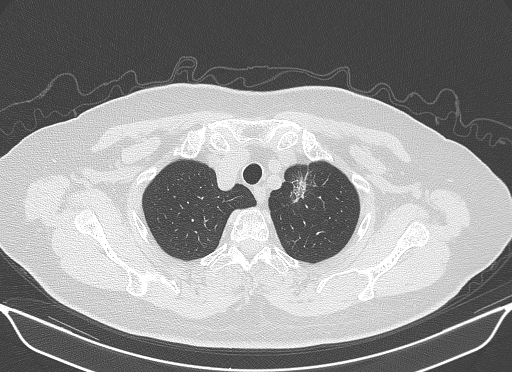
Chest CT, axial slice through the upper lungs, lung window.
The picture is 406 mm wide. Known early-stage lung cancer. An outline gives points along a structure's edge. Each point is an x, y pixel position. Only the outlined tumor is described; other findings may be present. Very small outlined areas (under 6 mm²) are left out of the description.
Description: There is a mass in the upper left lung, surrounded by aerated lung, toward the front, measuring about 3.0 x 2.1 cm on this slice. Its outline runs through 308,170 311,171 312,173 311,176 316,185 310,192 311,196 309,198 305,198 295,204 293,203 290,198 290,187 292,184 290,180 295,174 297,173 304,174.
Impression: In keeping with the known early-stage lung cancer.